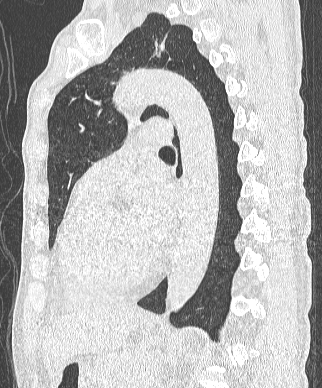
CT of the chest, sagittal reformat of the left lung, lung window settings.
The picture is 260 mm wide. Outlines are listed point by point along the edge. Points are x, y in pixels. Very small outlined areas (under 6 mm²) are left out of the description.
On this image: There is a lesion within the upper left lung, measuring about 18 by 14 mm on this plane. Only the margin of the tumor lies in this plane. Outline: 162,36 167,38 168,45 163,50 159,51 158,55 156,55 153,48 153,40 156,37 159,38.